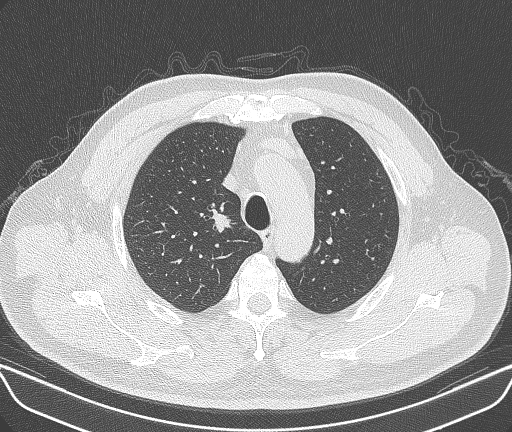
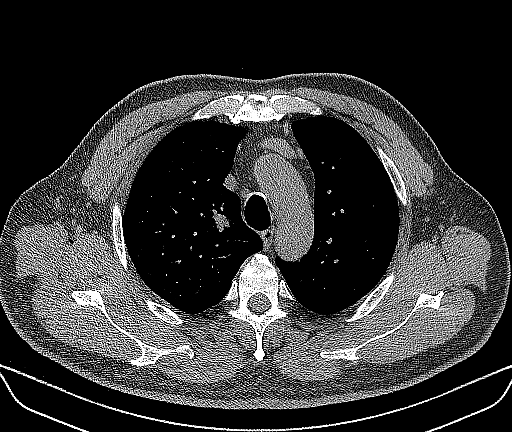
CT of the lungs, axial slice at the level of the upper lung zones, lung window, then mediastinal window.
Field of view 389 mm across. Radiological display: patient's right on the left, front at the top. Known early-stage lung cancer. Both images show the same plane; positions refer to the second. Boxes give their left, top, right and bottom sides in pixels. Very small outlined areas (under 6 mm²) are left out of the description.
There is a solid nodule in the upper right lung, measuring about 18 x 13 mm on this slice. Position: left=212, top=210, right=231, bottom=232. This is the known early-stage lung cancer.